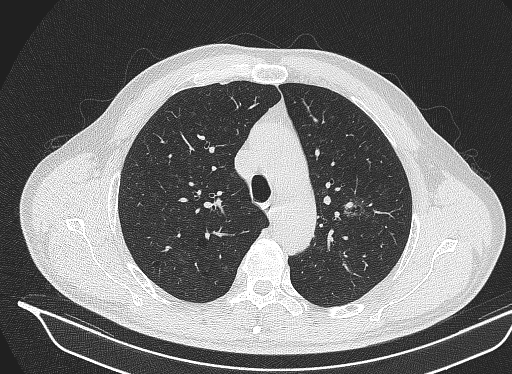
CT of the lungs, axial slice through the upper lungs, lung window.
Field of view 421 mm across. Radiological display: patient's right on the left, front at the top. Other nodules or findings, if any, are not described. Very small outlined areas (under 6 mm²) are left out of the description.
There is a nodule in the upper left lung, surrounded by aerated lung, measuring about 2.1 x 1.9 cm on this slice. Concerning for primary lung cancer.